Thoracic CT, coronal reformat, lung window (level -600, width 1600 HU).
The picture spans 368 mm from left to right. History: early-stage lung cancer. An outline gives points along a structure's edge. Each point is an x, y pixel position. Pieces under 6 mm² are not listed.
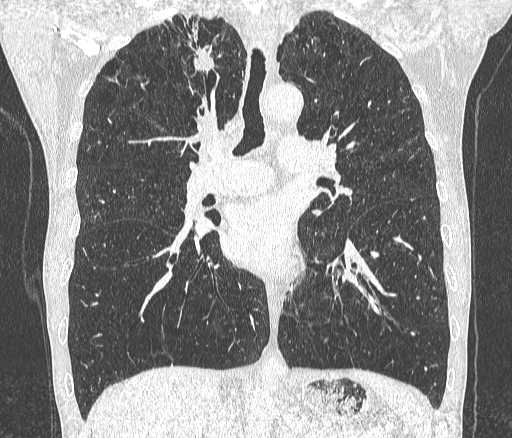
This plane shows a solid nodule in the upper right lung, surrounded by aerated lung, about 28 by 18 mm. Its edge follows 189,40 197,40 198,42 202,42 205,46 209,47 209,55 214,57 214,62 211,70 201,71 199,69 198,70 196,66 194,66 193,56 195,55 195,53 192,52 188,46. In keeping with the known early-stage lung cancer.